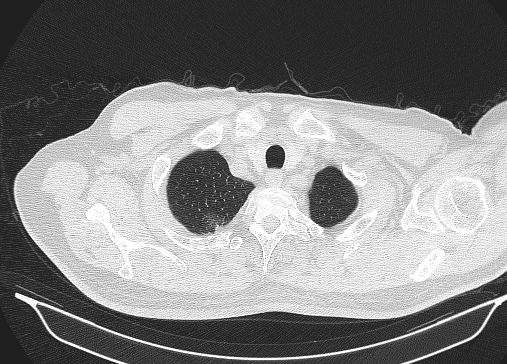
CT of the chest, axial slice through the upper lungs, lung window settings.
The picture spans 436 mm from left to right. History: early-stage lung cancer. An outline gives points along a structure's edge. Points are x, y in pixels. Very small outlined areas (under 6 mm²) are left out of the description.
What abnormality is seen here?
There is a nodule in the upper right lung, measuring about 20 by 12 mm on this slice. In keeping with the known early-stage lung cancer.
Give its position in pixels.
Outline: 204,215 217,215 218,216 220,215 221,220 224,223 223,225 220,225 219,227 214,227 211,225 210,221 207,221 204,219 203,217.